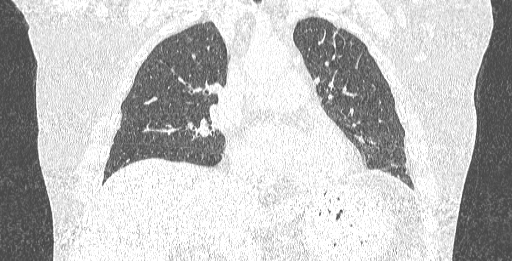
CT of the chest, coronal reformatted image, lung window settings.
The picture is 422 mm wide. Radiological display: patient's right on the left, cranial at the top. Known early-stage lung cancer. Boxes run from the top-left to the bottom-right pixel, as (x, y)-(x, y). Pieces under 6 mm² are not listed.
This plane shows a nodule in the upper left lung, about 9 x 5 mm. It lies within (331, 28)-(339, 34). This is the known early-stage lung cancer.